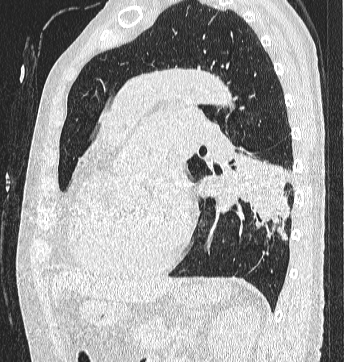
CT of the chest, sagittal reformatted image of the left lung, lung window (level -500, width 1400 HU).
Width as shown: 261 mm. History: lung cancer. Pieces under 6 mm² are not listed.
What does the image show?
Solid mass within the left lung, toward the back, about 58 by 50 mm in this plane. In keeping with the known lung cancer.